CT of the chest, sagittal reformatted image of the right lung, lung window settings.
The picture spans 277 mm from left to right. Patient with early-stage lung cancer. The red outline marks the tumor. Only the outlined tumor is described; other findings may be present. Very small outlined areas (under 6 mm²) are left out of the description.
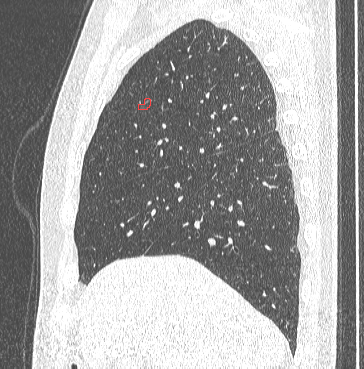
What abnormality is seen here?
A nodule is seen within the right lung, with aerated lung around it, anteriorly; it measures about 10 x 6 mm here. In keeping with the known early-stage lung cancer.